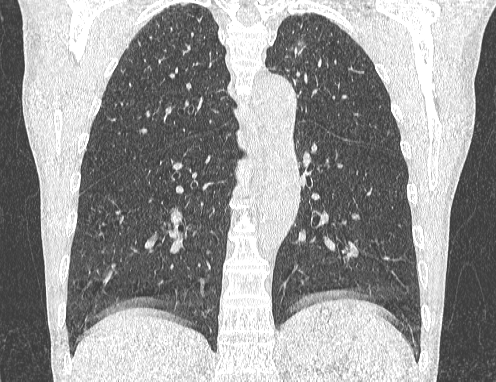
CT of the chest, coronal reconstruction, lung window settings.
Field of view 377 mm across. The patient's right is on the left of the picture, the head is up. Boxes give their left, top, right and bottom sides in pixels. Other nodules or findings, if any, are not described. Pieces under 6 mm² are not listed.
Description: A nodule is seen in the upper left lung, surrounded by aerated lung; it measures about 12 x 8 mm here. This plane passes near the tumor's edge. Position: left=291, top=43, right=303, bottom=53.